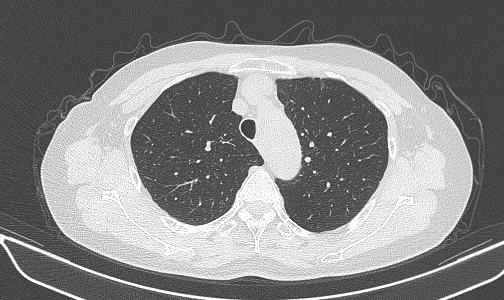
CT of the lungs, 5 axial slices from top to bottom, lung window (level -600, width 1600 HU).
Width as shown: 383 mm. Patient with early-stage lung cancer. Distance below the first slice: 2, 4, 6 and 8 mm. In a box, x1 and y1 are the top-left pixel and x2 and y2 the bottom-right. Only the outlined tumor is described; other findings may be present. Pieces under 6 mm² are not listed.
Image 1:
This slice shows a nodule within the upper left lung, anteriorly, about 10 by 6 mm. It lies within x1=316 y1=80 x2=326 y2=90.
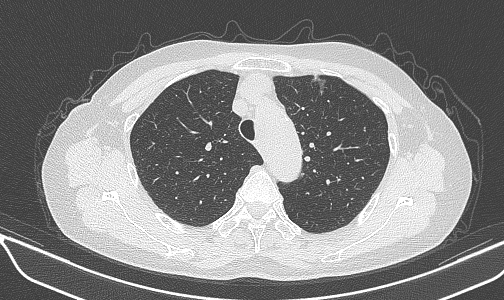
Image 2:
A ground-glass nodule is seen within the upper left lung, with aerated lung around it, anteriorly; it measures about 15 x 10 mm here. It lies within x1=310 y1=77 x2=326 y2=92.
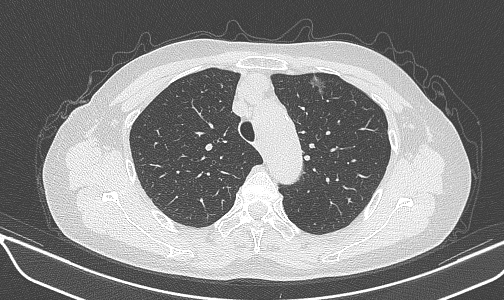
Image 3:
It measures about 16 x 10 mm on this slice. Its bounding box is x1=309 y1=76 x2=326 y2=93.
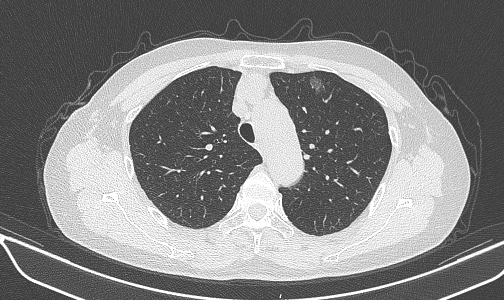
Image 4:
The pure ground-glass nodule measures about 1.5 x 1.1 cm here. Position: x1=309 y1=76 x2=325 y2=93.
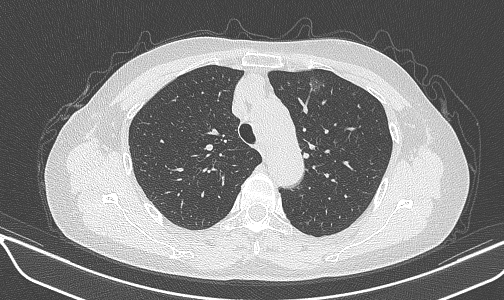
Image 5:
At this level it is about 14 by 13 mm. Its bounding box is x1=309 y1=76 x2=323 y2=92.
Summary: The pure ground-glass nodule measures 1.5 x 1.1 cm at its widest and spans 14 mm craniocaudally. In keeping with the known early-stage lung cancer.